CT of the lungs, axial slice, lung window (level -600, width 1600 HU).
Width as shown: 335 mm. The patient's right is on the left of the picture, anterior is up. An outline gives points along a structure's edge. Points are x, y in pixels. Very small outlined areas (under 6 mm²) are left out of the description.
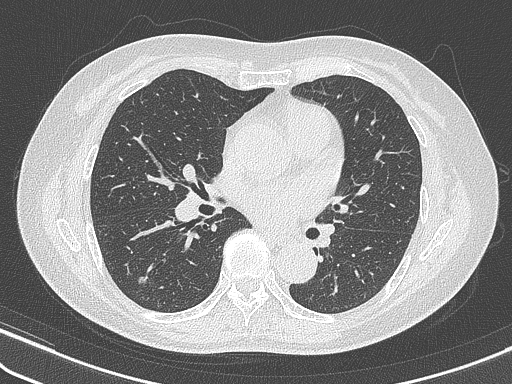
- Findings: A nodule is seen in the mid right lung, surrounded by aerated lung, posteriorly; it measures about 14 x 9 mm here.
- Position: 140,276 151,277 155,279 156,287 149,288 145,285 139,284.
- Impression: Concerning for primary lung cancer.